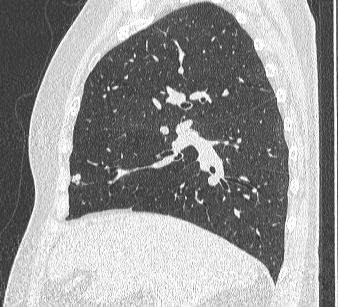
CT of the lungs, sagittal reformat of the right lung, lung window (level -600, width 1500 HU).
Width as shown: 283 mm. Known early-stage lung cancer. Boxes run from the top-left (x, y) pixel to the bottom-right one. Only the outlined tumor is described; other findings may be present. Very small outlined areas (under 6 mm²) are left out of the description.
Solid nodule in the lower right lung, toward the front, about 11 by 8 mm in this plane. It lies within (72, 172) to (80, 183). In keeping with the known early-stage lung cancer.